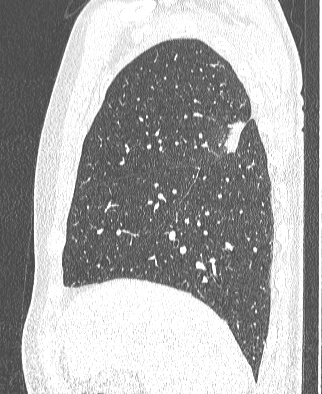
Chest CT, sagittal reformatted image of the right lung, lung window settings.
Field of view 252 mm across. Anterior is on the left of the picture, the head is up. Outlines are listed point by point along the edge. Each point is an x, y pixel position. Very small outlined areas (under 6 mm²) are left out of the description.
On this image: This plane shows a mass in the mid right lung, surrounded by aerated lung, posteriorly, about 3.0 x 1.6 cm. Its outline runs through (243, 120) (245, 123) (245, 126) (242, 129) (242, 132) (238, 137) (238, 145) (234, 151) (231, 152) (231, 154) (226, 154) (224, 142) (225, 138) (228, 135) (228, 123) (229, 122) (242, 122).
Summary: Primary lung cancer should be considered.